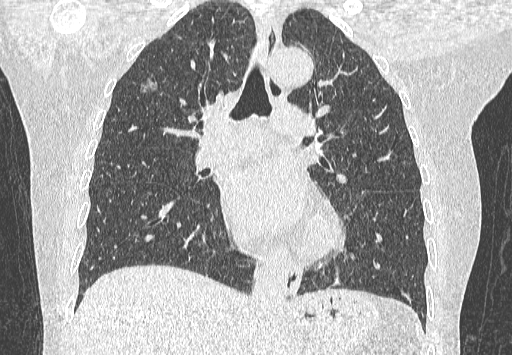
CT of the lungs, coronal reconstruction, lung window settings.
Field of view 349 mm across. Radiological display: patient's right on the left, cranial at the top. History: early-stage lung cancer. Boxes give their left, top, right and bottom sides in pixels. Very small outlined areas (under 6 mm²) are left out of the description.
There is a nodule in the upper right lung, surrounded by aerated lung, measuring about 15 x 10 mm on this plane. Position: left=137, top=78, right=155, bottom=93. In keeping with the known early-stage lung cancer.